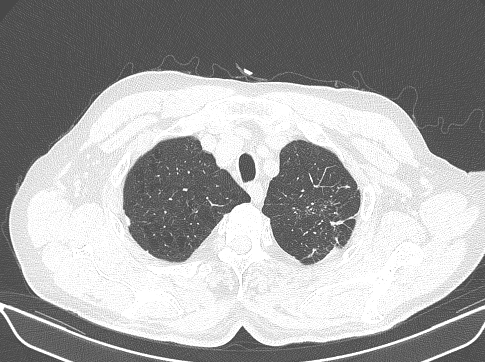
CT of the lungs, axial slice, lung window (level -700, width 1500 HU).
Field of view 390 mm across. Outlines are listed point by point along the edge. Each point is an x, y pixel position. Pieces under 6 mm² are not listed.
Description: There is a nodule in the upper right lung, surrounded by aerated lung, measuring about 7 x 4 mm on this slice. The tumor is larger on the slices below. Outline: 193,203 195,203 196,207 195,211 192,210.